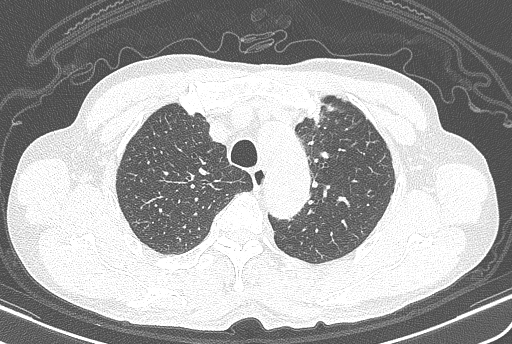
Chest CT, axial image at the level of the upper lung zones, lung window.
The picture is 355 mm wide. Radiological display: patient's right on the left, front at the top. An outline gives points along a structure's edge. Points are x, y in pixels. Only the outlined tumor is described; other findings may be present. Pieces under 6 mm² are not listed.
FINDINGS: This slice shows a nodule within the upper left lung, anteriorly, about 18 by 12 mm. Outline: 315,108 326,109 326,112 323,113 324,114 329,113 328,109 332,110 332,113 328,114 326,120 318,123 320,125 320,128 315,128 316,120 314,119 314,116 317,116 319,113 315,112.
Conclusion: Suspicious for primary lung cancer.